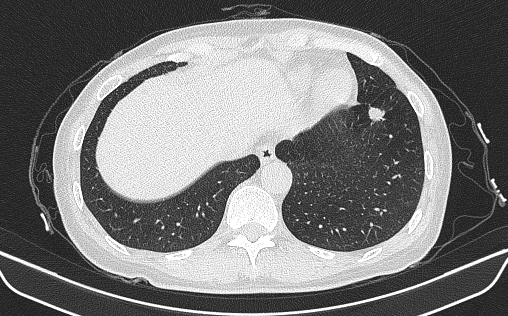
Chest CT, transverse slice through the lower lungs, lung window.
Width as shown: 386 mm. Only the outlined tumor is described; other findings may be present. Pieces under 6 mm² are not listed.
There is a solid nodule in the lower left lung, surrounded by aerated lung, anteriorly, measuring about 15 by 13 mm on this slice. Concerning for primary lung cancer.